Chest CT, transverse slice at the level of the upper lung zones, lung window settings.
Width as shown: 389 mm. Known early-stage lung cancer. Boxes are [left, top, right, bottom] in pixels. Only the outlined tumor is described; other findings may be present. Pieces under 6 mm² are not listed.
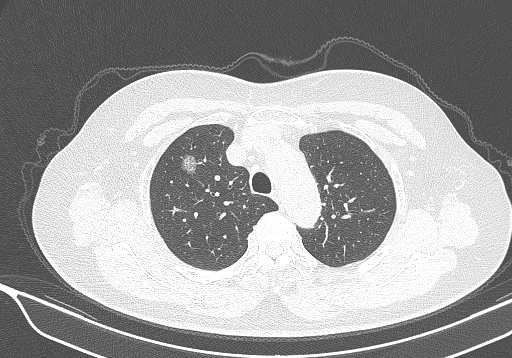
Description: This slice shows a nodule within the upper right lung, with aerated lung around it, anteriorly, about 17 x 12 mm. It lies within [181, 154, 196, 175].
Impression: In keeping with the known early-stage lung cancer.